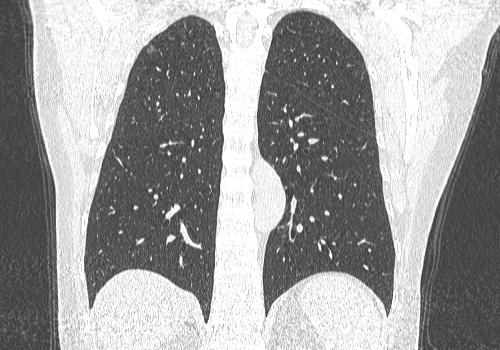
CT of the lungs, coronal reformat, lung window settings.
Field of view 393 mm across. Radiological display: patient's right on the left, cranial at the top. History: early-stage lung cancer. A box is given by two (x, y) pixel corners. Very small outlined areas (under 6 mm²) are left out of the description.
{"findings": "This plane shows a nodule within the upper right lung, about 1.0 x 1.0 cm.", "position": "It lies within (146, 42)-(158, 52).", "impression": "This is the known early-stage lung cancer."}